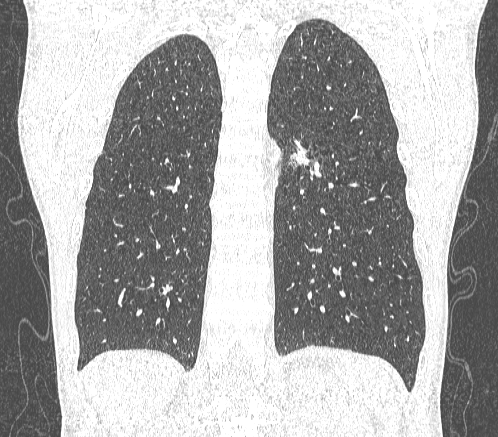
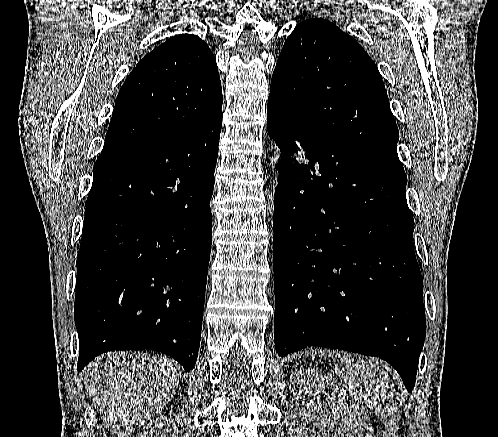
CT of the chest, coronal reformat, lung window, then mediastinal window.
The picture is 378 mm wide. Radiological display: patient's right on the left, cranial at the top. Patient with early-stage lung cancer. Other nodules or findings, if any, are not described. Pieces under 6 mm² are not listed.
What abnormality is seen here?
This plane shows a nodule in the mid left lung, surrounded by aerated lung, about 1.7 x 1.4 cm. In keeping with the known early-stage lung cancer.
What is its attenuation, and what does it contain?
It has a median CT number of about 25 HU.